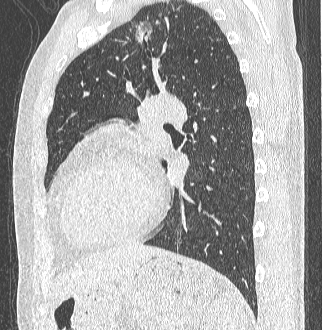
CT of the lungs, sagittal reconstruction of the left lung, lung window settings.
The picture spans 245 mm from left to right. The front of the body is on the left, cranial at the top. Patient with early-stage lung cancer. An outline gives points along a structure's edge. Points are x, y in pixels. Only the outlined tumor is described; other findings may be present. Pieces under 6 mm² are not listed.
Findings: The outlined tumor is cut in two separate parts on this plane. The tumor lies in the upper left lung, surrounded by aerated lung. Part 1 measures about 1.8 x 1.4 cm. Part 2 measures about 6 by 5 mm. Part 1. Outline: 142,21 147,21 149,25 153,26 153,31 151,35 149,35 147,39 144,38 142,42 136,41 137,25 140,25. Part 2. Its edge follows 158,18 161,18 162,20 161,24 157,24.
Conclusion: In keeping with the known early-stage lung cancer.